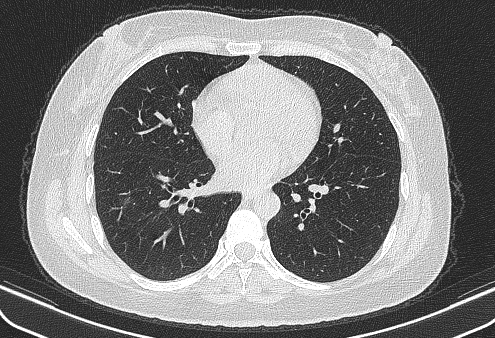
CT of the lungs, axial slice, lung window (level -500, width 1400 HU).
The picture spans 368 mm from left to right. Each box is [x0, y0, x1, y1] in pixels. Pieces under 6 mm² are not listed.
Findings: A nodule is seen within the right lung, with aerated lung around it; it measures about 7 by 5 mm here. This slice lies near the lower end of the tumor. It lies within [124, 201, 132, 208].